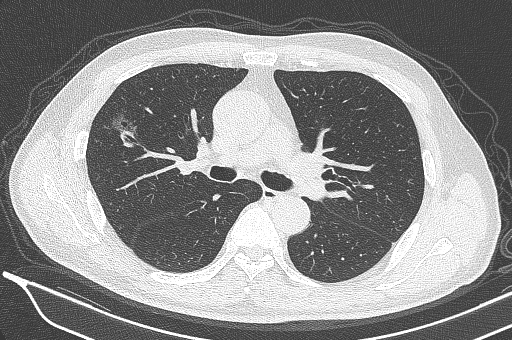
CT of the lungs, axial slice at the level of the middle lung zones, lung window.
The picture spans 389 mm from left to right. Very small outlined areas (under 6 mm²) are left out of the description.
- Findings: A nodule is seen in the mid right lung, surrounded by aerated lung, toward the front; it measures about 24 by 17 mm here.
- Impression: Suspicious for primary lung cancer.